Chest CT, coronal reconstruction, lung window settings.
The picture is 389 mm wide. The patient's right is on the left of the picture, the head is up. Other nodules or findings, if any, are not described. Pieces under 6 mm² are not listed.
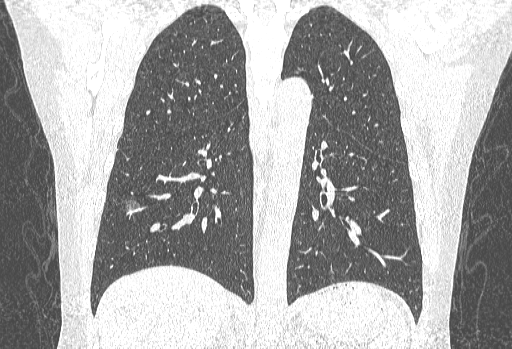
Description: A nodule is seen in the lower right lung, surrounded by aerated lung; it measures about 18 x 12 mm here.
Impression: Primary lung cancer should be considered.